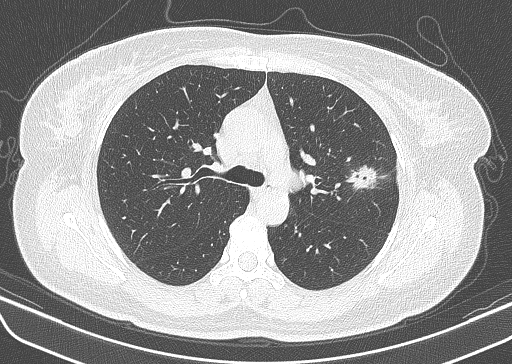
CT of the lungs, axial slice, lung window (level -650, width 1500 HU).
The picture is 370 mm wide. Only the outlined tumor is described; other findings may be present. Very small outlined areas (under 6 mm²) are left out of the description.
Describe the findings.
A nodule is seen within the left lung, with aerated lung around it; it measures about 26 by 18 mm here. Primary lung cancer should be considered.